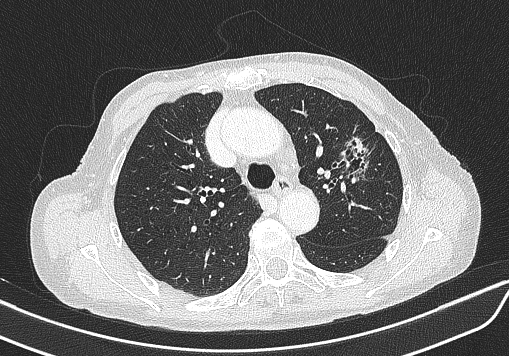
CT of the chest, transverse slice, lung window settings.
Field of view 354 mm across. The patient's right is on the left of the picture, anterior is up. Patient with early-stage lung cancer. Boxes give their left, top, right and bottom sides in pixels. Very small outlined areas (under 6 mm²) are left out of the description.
Findings: Mass within the left lung, with aerated lung around it, about 32 x 18 mm in this plane. Location on the image: left=342, top=138, right=368, bottom=183.
IMPRESSION: This is the known early-stage lung cancer.